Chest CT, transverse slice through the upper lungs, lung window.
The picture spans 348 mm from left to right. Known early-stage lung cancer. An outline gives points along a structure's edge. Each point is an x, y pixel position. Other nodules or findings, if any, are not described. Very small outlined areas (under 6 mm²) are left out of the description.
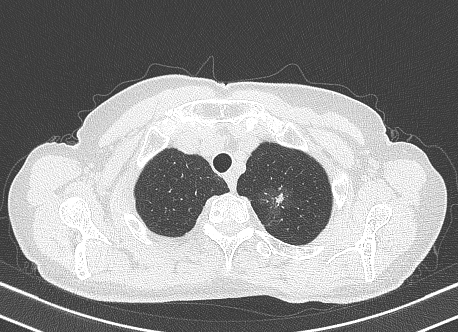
On this image: A mass is seen within the upper left lung; it measures about 34 by 30 mm here. Outline: 268,185 272,186 275,185 278,187 284,186 290,187 295,194 288,206 288,209 285,212 287,216 287,222 283,225 280,224 275,228 267,223 266,221 267,217 262,212 260,208 261,205 256,200 257,193.
Conclusion: In keeping with the known early-stage lung cancer.